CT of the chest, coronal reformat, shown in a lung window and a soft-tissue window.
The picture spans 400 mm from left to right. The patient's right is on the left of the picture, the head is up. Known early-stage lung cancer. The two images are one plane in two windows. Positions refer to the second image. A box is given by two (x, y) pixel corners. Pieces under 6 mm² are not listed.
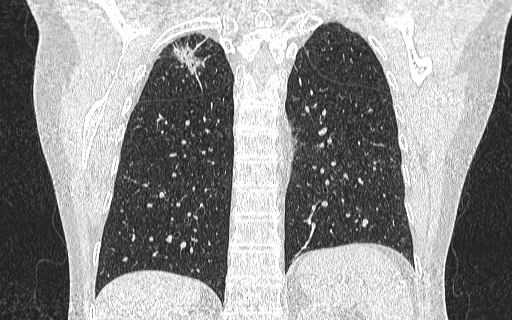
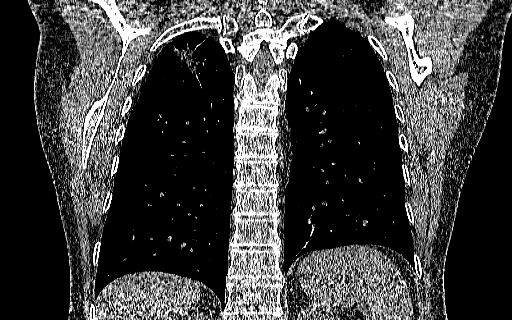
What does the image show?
This plane shows a lesion in the upper right lung, surrounded by aerated lung, about 28 x 20 mm. In keeping with the known early-stage lung cancer.
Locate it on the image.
It lies within (172, 42)-(202, 72).